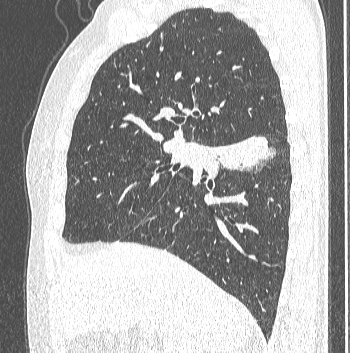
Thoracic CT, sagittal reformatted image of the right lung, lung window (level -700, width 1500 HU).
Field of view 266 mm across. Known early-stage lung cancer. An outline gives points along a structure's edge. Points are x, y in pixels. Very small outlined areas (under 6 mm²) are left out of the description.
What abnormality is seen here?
This plane shows a solid mass within the mid right lung, with aerated lung around it, posteriorly, about 4.8 x 3.3 cm. In keeping with the known early-stage lung cancer.
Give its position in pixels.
Outline: 259,134 266,138 270,146 274,147 275,150 270,155 268,164 261,168 261,173 257,175 232,175 227,167 223,169 214,161 213,150 215,147 235,146 238,141 245,141.